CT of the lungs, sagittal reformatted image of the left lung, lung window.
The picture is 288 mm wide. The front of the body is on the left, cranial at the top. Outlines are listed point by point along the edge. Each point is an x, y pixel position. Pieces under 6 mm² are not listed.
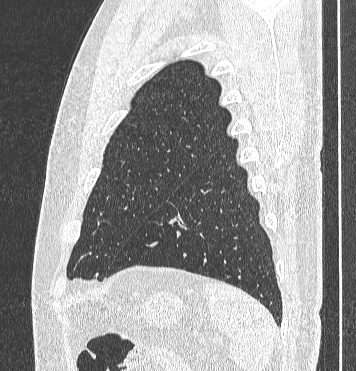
Description: There is a nodule within the lower left lung, with aerated lung around it, measuring about 15 by 8 mm on this plane. This plane passes near the tumor's edge. Its outline runs through 176,215 179,215 178,218 179,221 181,219 184,223 186,223 187,228 185,230 182,230 178,227.